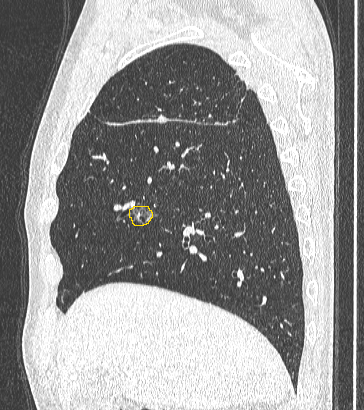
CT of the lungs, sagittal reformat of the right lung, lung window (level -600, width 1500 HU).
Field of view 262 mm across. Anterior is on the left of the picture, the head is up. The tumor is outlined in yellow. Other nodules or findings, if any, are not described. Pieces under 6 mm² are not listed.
FINDINGS: There is a nodule within the right lung, with aerated lung around it, measuring about 16 by 15 mm on this plane.
Summary: Concerning for primary lung cancer.